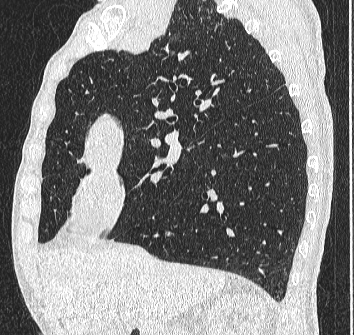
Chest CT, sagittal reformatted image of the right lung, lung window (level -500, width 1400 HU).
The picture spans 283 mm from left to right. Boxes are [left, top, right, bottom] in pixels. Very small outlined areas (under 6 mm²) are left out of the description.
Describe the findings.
There is a nodule in the upper right lung, surrounded by aerated lung, measuring about 19 x 11 mm on this plane. This plane passes near the tumor's edge.
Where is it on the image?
Position: [166, 35, 176, 57].